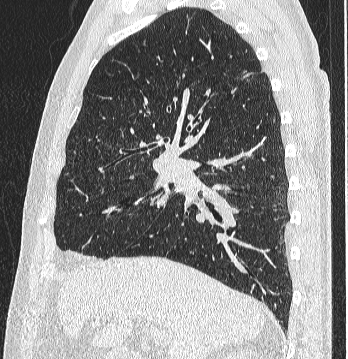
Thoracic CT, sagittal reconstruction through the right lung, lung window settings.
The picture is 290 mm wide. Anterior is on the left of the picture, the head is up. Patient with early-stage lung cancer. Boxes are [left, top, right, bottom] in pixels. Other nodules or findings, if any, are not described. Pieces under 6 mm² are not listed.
This plane shows a nodule in the upper right lung, surrounded by aerated lung, toward the back, about 8 by 7 mm. This plane passes near the tumor's edge. Its bounding box is [242, 73, 251, 80].